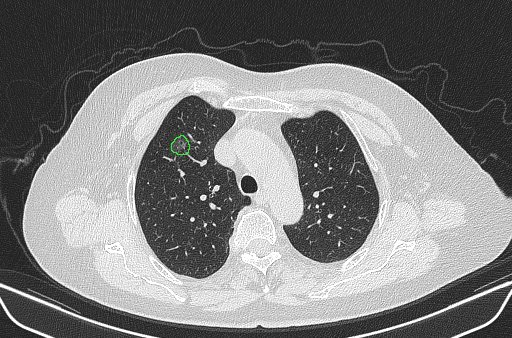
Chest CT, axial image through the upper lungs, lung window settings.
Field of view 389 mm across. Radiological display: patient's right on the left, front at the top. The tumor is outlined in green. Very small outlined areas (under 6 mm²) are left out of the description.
- Findings: A nodule is seen within the upper right lung, with aerated lung around it, anteriorly; it measures about 14 x 13 mm here.
- Impression: Primary lung cancer should be considered.